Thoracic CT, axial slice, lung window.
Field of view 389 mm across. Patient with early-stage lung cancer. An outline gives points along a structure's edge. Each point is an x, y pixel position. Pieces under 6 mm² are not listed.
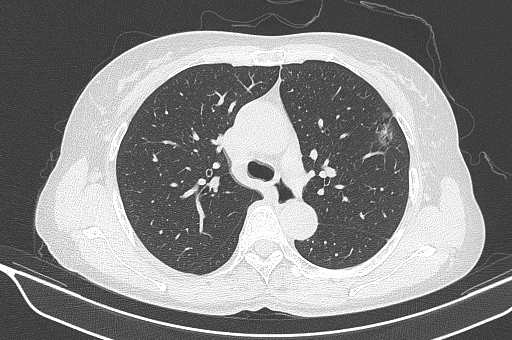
- Findings: Nodule within the left lung, with aerated lung around it, about 2.2 x 1.6 cm in this plane.
- Position: 381,119 381,121 384,123 391,123 391,130 394,138 395,139 396,137 396,140 398,141 394,141 394,144 389,144 386,147 379,144 378,135 376,133 379,132 376,131 376,127 377,123 379,121 380,122.
- Impression: In keeping with the known early-stage lung cancer.